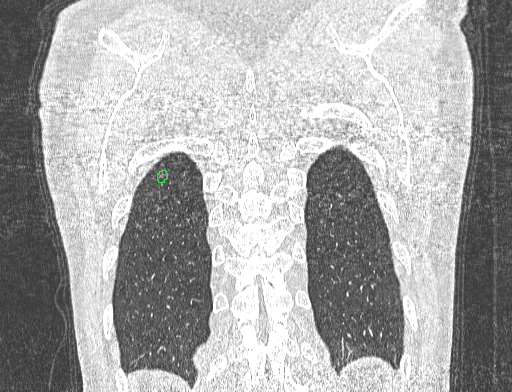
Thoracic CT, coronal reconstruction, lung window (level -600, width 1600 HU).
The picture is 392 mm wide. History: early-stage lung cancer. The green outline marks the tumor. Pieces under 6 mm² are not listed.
Description: This plane shows a nodule in the mid right lung, surrounded by aerated lung, about 9 by 7 mm. This plane passes near the tumor's edge.